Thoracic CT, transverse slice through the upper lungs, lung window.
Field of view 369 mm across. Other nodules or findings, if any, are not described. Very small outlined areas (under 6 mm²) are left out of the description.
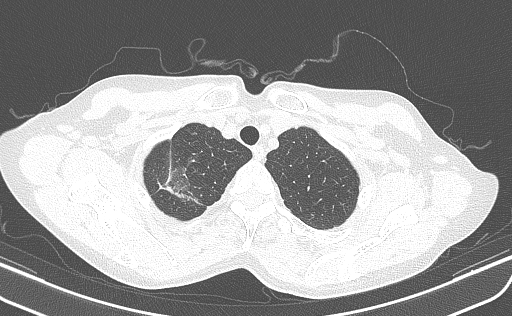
{"findings": "There is a lesion in the upper right lung, surrounded by aerated lung, measuring about 23 x 15 mm on this slice. The tumor is larger on the slices below."}